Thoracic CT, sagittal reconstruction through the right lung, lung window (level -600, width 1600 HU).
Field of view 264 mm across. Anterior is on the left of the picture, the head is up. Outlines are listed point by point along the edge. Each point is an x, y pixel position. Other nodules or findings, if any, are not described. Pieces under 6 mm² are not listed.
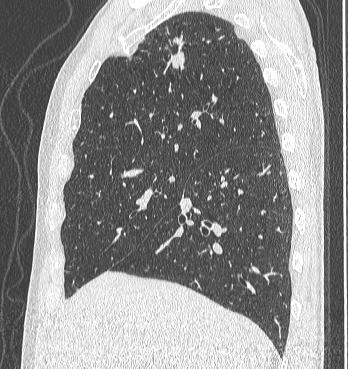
Solid nodule in the upper right lung, surrounded by aerated lung, about 25 x 17 mm in this plane. Outline: 173,37 180,37 185,44 182,50 183,55 182,67 172,67 168,63 172,54 172,51 177,50 177,47 174,45 173,42. Concerning for primary lung cancer.